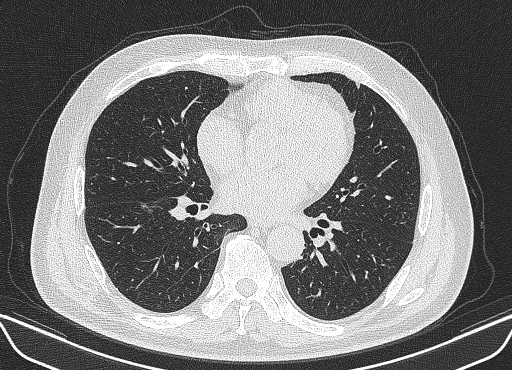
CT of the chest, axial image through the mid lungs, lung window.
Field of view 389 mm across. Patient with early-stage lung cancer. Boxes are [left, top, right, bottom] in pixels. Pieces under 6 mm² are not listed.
- Findings: This slice shows a nodule within the mid right lung, with aerated lung around it, about 12 x 11 mm.
- Position: [141, 200, 155, 214].
- Impression: This is the known early-stage lung cancer.